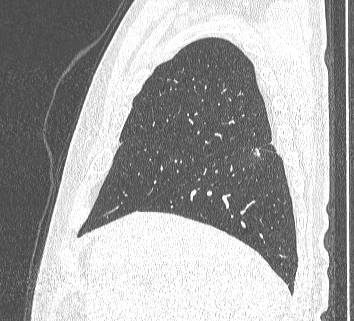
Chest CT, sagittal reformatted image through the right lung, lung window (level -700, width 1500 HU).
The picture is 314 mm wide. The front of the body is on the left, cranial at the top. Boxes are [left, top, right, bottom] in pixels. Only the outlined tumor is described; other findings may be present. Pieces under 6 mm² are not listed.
Description: This plane shows a nodule within the mid right lung, with aerated lung around it, toward the back, about 7 by 6 mm. This plane passes near the tumor's edge. Position: [253, 149, 259, 155].